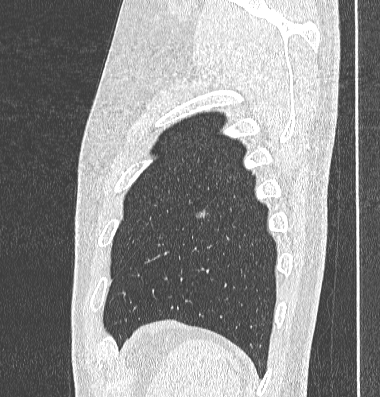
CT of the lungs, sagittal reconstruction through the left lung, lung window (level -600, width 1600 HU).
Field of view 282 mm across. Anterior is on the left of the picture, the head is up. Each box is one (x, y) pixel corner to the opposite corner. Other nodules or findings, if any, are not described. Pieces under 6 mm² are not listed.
FINDINGS: This plane shows a nodule in the left lung, surrounded by aerated lung, about 13 by 9 mm. It lies within (195, 207) to (208, 219).
Conclusion: Primary lung cancer should be considered.